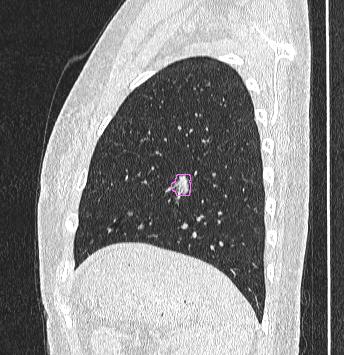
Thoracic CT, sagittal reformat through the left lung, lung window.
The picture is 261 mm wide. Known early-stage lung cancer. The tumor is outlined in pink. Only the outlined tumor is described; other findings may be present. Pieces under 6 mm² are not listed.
A solid nodule is seen within the left lung, with aerated lung around it; it measures about 17 by 15 mm here. In keeping with the known early-stage lung cancer.